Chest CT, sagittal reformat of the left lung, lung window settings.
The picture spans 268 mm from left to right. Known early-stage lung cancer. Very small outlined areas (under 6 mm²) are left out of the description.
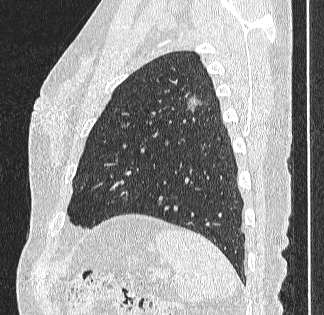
This plane shows a nodule in the left lung, surrounded by aerated lung, about 18 by 16 mm. This is the known early-stage lung cancer.